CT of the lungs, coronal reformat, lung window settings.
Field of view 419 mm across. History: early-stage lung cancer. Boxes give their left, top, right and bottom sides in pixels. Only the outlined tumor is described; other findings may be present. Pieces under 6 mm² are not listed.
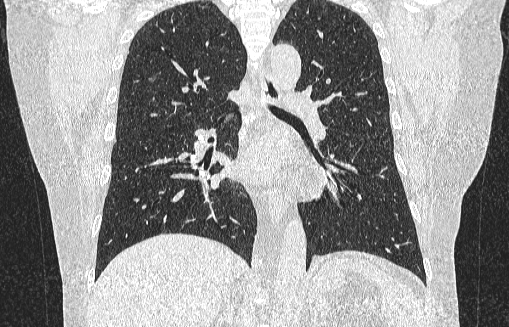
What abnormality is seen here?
This plane shows a nodule within the upper right lung, with aerated lung around it, about 10 by 7 mm. In keeping with the known early-stage lung cancer.
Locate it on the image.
Position: left=148, top=72, right=155, bottom=82.